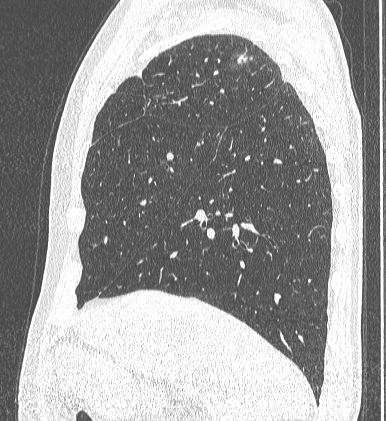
CT of the chest, sagittal reconstruction of the right lung, lung window (level -700, width 1500 HU).
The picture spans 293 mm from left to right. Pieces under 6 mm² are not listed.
On this image: Nodule within the upper right lung, with aerated lung around it, toward the back, about 2.0 x 1.5 cm in this plane.
Summary: Concerning for primary lung cancer.